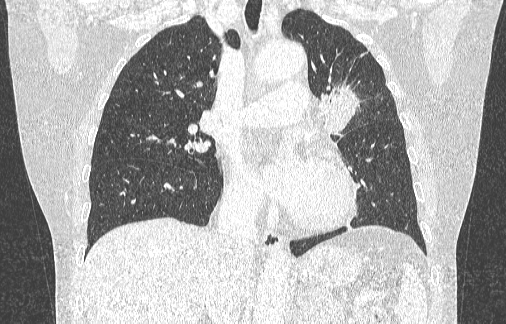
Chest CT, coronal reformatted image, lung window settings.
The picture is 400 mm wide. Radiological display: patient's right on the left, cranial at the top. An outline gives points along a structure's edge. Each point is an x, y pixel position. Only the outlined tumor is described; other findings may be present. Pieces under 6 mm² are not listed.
A solid mass is seen in the left lung; it measures about 36 x 26 mm here. Its outline runs through 334,86 343,86 345,90 348,88 353,99 358,102 358,108 354,111 348,122 342,125 338,130 328,128 327,118 328,110 326,104 327,101 334,98. Suspicious for primary lung cancer.